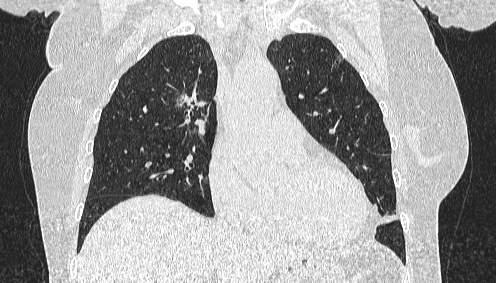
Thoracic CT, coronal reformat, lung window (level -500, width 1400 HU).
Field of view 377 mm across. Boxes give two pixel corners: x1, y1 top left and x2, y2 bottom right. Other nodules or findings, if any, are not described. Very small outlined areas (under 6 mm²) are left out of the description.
FINDINGS: A nodule is seen within the mid right lung, with aerated lung around it; it measures about 1.4 x 1.1 cm here. Only the margin of the tumor lies in this plane. It lies within x1=181 y1=91 x2=196 y2=104.